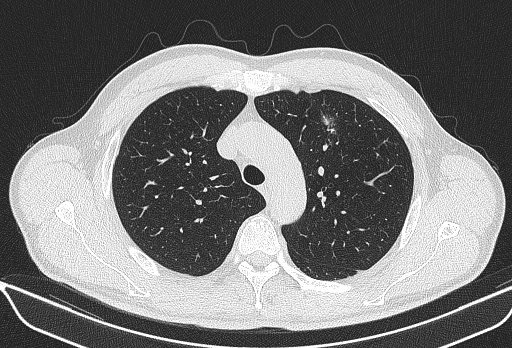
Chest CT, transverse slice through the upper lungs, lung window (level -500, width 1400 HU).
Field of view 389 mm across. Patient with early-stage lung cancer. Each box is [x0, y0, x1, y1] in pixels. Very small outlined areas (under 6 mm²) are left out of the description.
- Findings: A nodule is seen within the upper left lung, with aerated lung around it, anteriorly; it measures about 27 x 15 mm here.
- Position: It lies within [321, 112, 341, 143].
- Impression: In keeping with the known early-stage lung cancer.